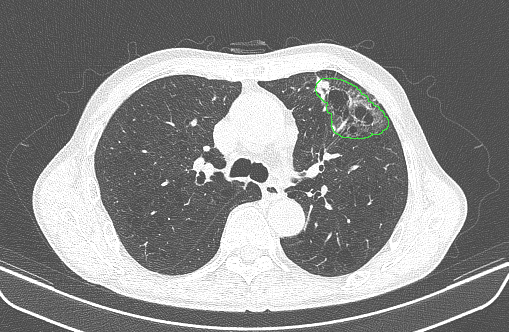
CT of the chest, axial image, lung window settings.
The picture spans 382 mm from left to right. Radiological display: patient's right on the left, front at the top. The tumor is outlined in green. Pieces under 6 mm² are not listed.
Findings: Mass within the left lung, with aerated lung around it, anteriorly, about 6.2 x 3.7 cm in this plane.
Conclusion: Suspicious for primary lung cancer.